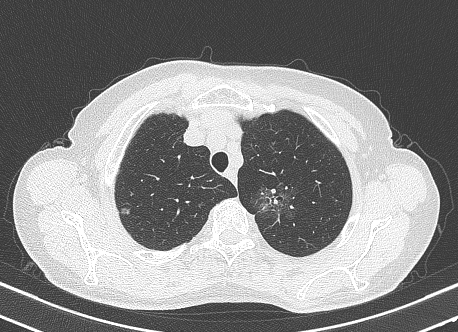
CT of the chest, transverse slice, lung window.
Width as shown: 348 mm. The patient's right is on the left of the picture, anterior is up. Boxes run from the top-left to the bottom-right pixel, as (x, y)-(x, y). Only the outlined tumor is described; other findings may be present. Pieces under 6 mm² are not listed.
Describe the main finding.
Mass within the upper left lung, about 38 by 32 mm in this plane. Concerning for primary lung cancer.
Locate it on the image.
It lies within (254, 183)-(299, 215).